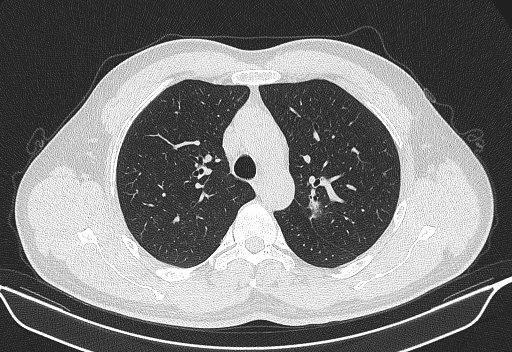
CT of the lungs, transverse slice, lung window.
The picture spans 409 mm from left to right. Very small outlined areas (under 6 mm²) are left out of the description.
{"findings": "A nodule is seen in the upper left lung, surrounded by aerated lung; it measures about 2.3 x 1.8 cm here.", "impression": "Primary lung cancer should be considered."}